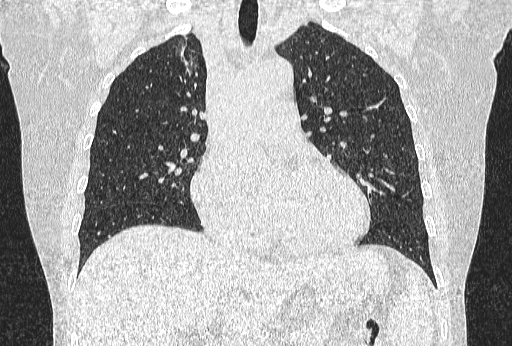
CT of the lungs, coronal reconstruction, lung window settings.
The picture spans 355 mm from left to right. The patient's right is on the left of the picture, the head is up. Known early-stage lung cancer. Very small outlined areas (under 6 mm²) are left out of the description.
Nodule in the upper right lung, surrounded by aerated lung, about 28 x 14 mm in this plane. This is the known early-stage lung cancer.